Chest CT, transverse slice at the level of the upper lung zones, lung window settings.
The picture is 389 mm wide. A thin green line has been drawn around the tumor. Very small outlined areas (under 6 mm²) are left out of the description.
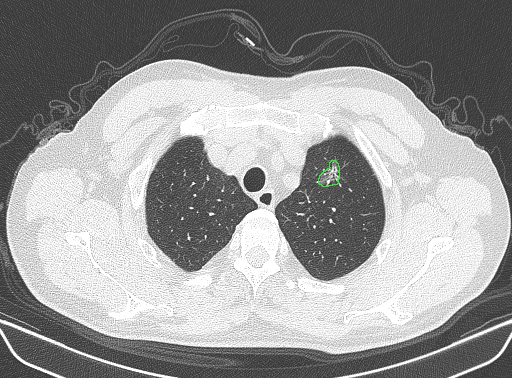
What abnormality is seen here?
Nodule within the upper left lung, with aerated lung around it, toward the front, about 21 by 14 mm in this plane. Concerning for primary lung cancer.